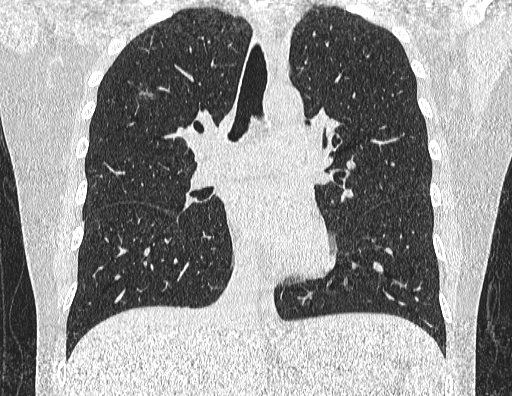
Thoracic CT, coronal reformat, lung window settings.
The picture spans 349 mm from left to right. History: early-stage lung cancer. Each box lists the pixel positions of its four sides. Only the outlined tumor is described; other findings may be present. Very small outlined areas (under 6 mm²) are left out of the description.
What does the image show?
This plane shows a nodule in the upper right lung, surrounded by aerated lung, about 16 by 10 mm. In keeping with the known early-stage lung cancer.
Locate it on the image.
It lies within left=138, top=84, right=153, bottom=102.